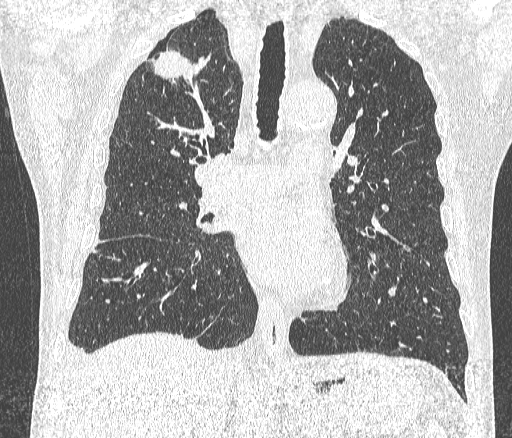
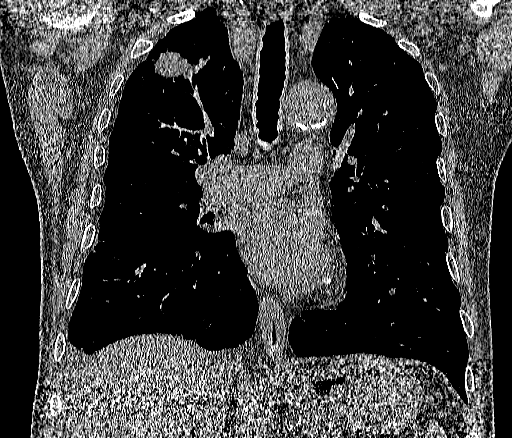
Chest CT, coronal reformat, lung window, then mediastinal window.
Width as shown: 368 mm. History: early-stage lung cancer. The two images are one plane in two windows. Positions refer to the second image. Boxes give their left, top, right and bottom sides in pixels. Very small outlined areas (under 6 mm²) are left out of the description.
There is a solid nodule within the upper right lung, measuring about 2.8 x 2.3 cm on this plane. It has a median attenuation of about 15 HU. It lies within left=155, top=47, right=192, bottom=78. This is the known early-stage lung cancer.